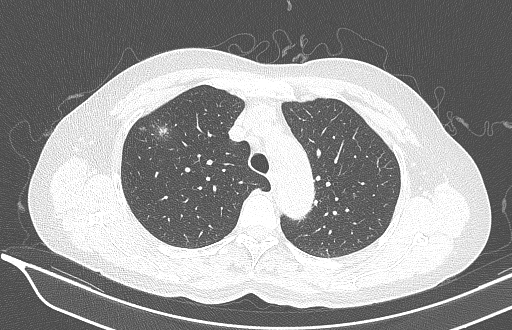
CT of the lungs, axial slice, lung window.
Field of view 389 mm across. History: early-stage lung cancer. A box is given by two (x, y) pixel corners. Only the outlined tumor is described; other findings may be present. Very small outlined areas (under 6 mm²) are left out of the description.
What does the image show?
Nodule within the upper right lung, with aerated lung around it, anteriorly, about 11 x 11 mm in this plane. This is the known early-stage lung cancer.
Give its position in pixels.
Position: (154, 125)-(167, 137).